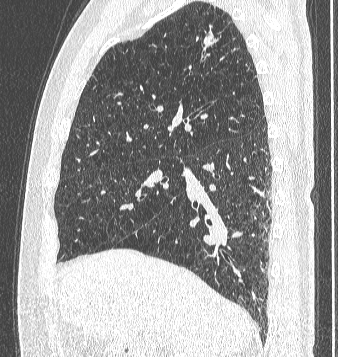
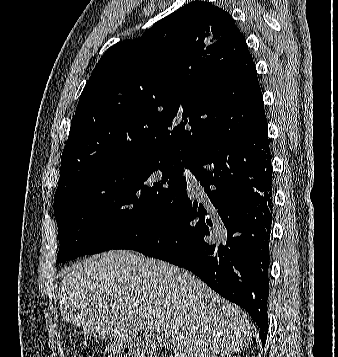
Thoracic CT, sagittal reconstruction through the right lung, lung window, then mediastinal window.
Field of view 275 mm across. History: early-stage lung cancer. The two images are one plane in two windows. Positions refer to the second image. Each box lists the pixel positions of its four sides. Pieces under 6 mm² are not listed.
Description: This plane shows a nodule within the upper right lung, with aerated lung around it, about 16 x 14 mm. Its bounding box is left=202, top=32, right=219, bottom=48.
Conclusion: In keeping with the known early-stage lung cancer.